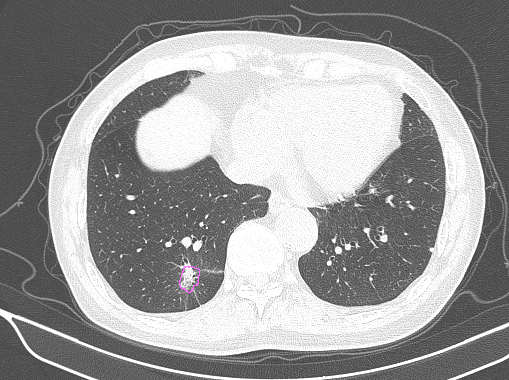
CT of the chest, axial image through the lower lungs, lung window settings.
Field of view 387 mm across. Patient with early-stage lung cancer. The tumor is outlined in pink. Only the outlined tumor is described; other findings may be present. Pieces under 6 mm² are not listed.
- Findings: This slice shows a nodule in the lower right lung, surrounded by aerated lung, toward the back, about 1.9 x 1.4 cm.
- Impression: This is the known early-stage lung cancer.